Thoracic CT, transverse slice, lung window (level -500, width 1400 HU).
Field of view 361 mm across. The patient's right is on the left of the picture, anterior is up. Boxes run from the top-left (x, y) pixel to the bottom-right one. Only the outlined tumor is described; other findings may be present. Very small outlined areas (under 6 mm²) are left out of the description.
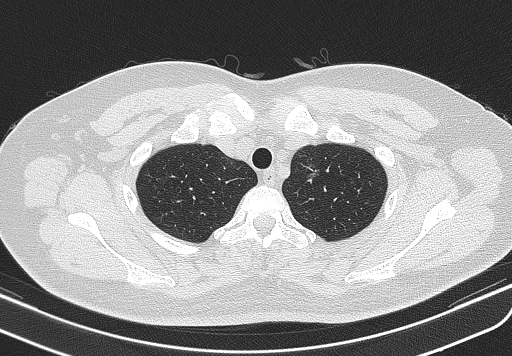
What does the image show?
There is a nodule within the upper left lung, with aerated lung around it, measuring about 1.1 x 1.1 cm on this slice. Suspicious for primary lung cancer.
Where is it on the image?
It lies within (305, 165) to (319, 177).